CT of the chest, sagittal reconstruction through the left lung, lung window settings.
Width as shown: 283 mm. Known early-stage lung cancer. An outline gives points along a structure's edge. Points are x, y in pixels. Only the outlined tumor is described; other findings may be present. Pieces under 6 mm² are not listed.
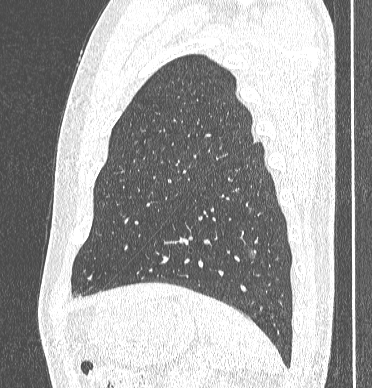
- Findings: There is a nodule within the lower left lung, with aerated lung around it, toward the back, measuring about 13 by 9 mm on this plane.
- Position: Its outline runs through (250, 247) (253, 250) (256, 250) (257, 257) (254, 262) (250, 258) (247, 257) (247, 249) (249, 249).
- Impression: This is the known early-stage lung cancer.